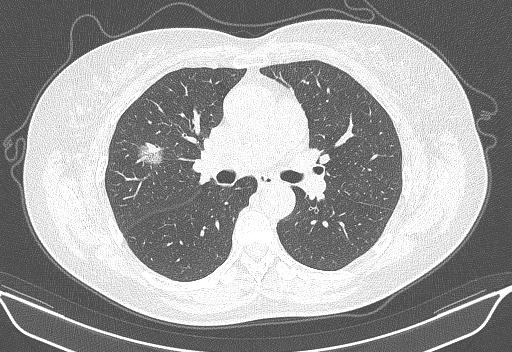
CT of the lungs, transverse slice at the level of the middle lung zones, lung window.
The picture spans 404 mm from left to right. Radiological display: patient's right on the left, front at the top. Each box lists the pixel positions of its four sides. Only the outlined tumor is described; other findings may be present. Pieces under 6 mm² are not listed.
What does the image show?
Nodule within the mid right lung, with aerated lung around it, about 2.4 x 1.8 cm in this plane. Primary lung cancer should be considered.
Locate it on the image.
Location on the image: left=138, top=142, right=163, bottom=165.